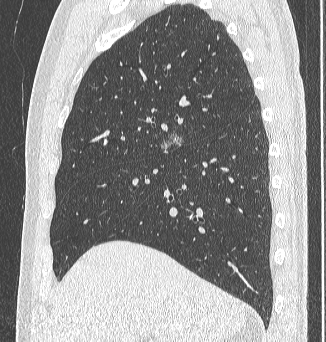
CT of the lungs, sagittal reconstruction through the right lung, lung window (level -600, width 1600 HU).
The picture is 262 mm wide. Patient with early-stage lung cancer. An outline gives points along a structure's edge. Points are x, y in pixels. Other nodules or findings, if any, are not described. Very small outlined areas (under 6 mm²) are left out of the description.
On this image: This plane shows a nodule in the mid right lung, surrounded by aerated lung, about 23 by 15 mm. Outline: 173,130 175,130 176,132 181,135 181,137 183,138 183,142 180,146 178,144 176,146 174,143 170,143 168,152 166,154 160,153 159,150 161,146 160,142 161,139 163,139 167,134 169,134.
Summary: In keeping with the known early-stage lung cancer.